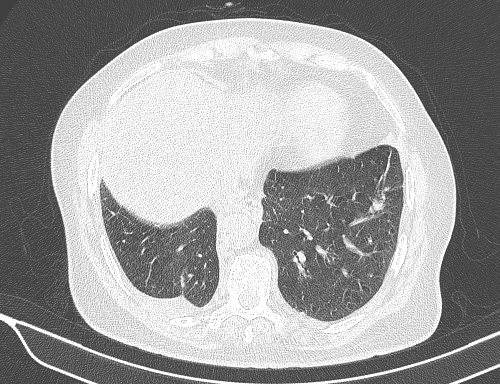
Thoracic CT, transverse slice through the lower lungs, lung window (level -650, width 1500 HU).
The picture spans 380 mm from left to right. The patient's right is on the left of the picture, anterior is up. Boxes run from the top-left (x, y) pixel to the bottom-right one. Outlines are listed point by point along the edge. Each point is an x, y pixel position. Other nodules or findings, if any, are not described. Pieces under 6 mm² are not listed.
Two separate areas of tumor are outlined on this slice. The tumor lies within the lower left lung, with aerated lung around it. Part 1 measures about 12 by 10 mm. Part 2 measures about 5 by 5 mm. Part 1. Its edge follows 376,201 378,202 381,201 383,202 384,205 381,210 376,213 373,213 370,210 370,207 373,203 372,202. Part 2. It lies within (376, 193) to (382, 198). Suspicious for primary lung cancer.